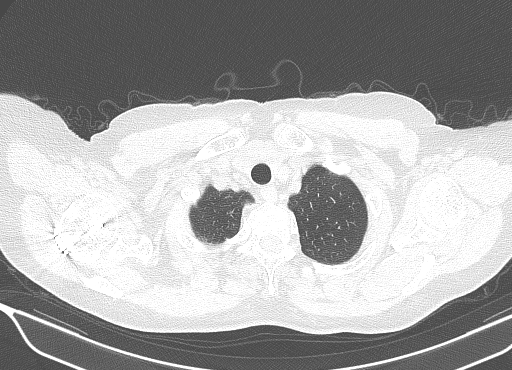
CT of the chest, series of 7 axial images, cranial to caudal, lung window.
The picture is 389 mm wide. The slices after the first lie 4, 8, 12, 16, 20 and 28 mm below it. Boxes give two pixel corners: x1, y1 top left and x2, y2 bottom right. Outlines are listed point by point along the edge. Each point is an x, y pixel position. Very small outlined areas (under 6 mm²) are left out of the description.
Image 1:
Nodule within the upper left lung, about 11 x 5 mm in this plane. The tumor is larger on the slices below. Its bounding box is x1=334 y1=171 x2=339 y2=184.
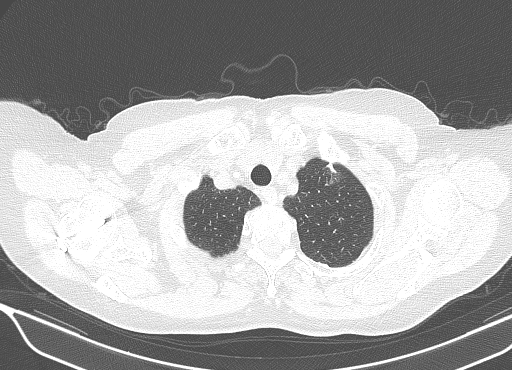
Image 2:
A nodule is seen within the upper left lung, with aerated lung around it, toward the front; it measures about 1.5 x 1.3 cm here. Location on the image: x1=323 y1=170 x2=339 y2=188.
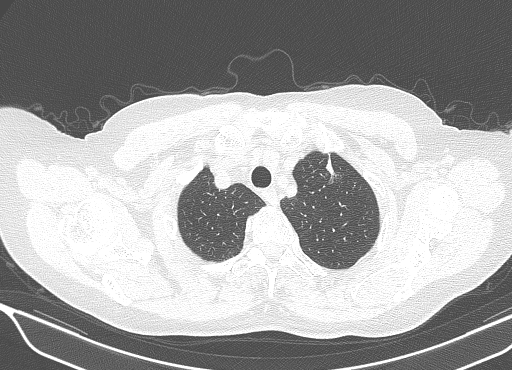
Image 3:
At this level it is about 1.8 x 1.5 cm. Location on the image: x1=322 y1=163 x2=341 y2=185.
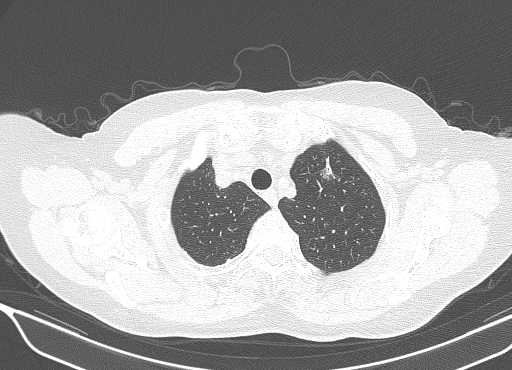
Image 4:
At this level it is about 17 by 13 mm. Position: x1=319 y1=164 x2=340 y2=180.
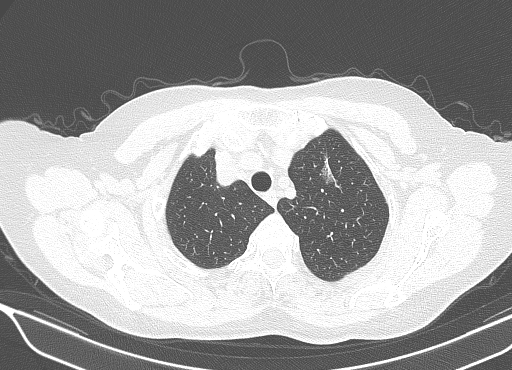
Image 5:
At this level it is about 33 x 13 mm. Outline: 324,151 327,153 325,156 327,158 326,161 332,167 335,175 334,178 339,184 343,185 342,189 339,189 337,185 327,184 320,175 320,171 324,166 322,163 322,158 324,156 322,153.
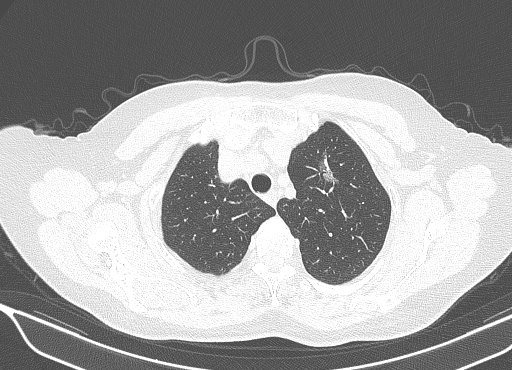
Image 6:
At this level it is about 28 x 13 mm. Its outline runs through 324,151 327,153 326,155 328,162 330,164 330,167 334,170 334,174 337,176 340,181 339,184 337,185 326,183 323,176 319,172 320,161 322,159 323,155 322,153.
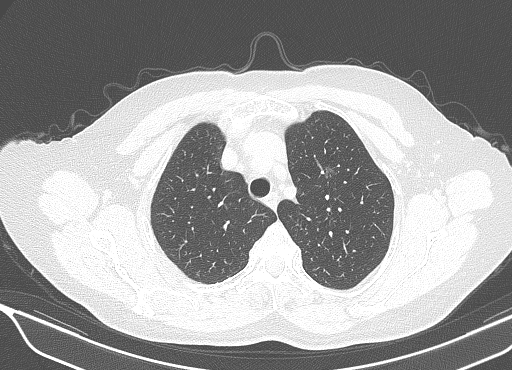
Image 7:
It measures about 11 x 6 mm on this slice. The tumor is larger on the slices above. Location on the image: x1=325 y1=167 x2=333 y2=179.
Conclusion: The nodule measures 28 by 13 mm at its widest and spans 31 mm craniocaudally. Suspicious for primary lung cancer.